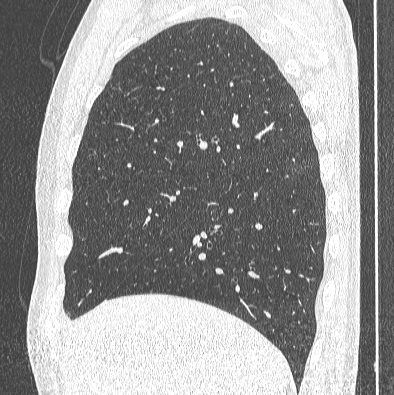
CT of the chest, sagittal reformat of the right lung, lung window (level -650, width 1500 HU).
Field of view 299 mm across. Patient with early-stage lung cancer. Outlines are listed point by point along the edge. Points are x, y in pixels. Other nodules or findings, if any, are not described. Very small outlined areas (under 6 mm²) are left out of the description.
{"findings": "Nodule in the mid right lung, surrounded by aerated lung, toward the back, about 16 x 14 mm in this plane.", "position": "Its outline runs through (295, 159) (298, 159) (299, 165) (305, 168) (304, 173) (297, 173) (295, 175) (286, 173) (285, 168) (288, 167).", "impression": "In keeping with the known early-stage lung cancer."}